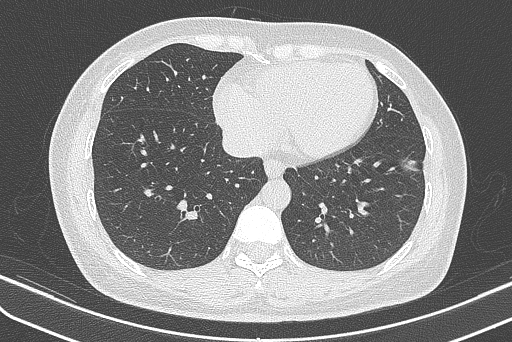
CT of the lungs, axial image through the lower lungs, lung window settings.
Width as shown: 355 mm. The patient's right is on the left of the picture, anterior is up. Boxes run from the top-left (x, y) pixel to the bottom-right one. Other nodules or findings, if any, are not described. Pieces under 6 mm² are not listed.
There is a nodule in the lower left lung, surrounded by aerated lung, measuring about 14 by 12 mm on this slice. The tumor is larger on the slices above. Its bounding box is (399, 159) to (418, 174).